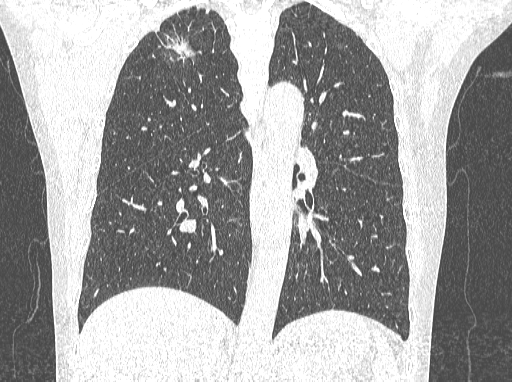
CT of the lungs, coronal reformatted image, lung window (level -700, width 1500 HU).
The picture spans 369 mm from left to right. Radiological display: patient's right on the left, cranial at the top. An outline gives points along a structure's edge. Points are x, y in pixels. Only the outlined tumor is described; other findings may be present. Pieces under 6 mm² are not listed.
Lesion within the upper right lung, with aerated lung around it, about 28 by 22 mm in this plane. Its outline runs through 165,36 187,37 188,45 191,49 193,49 193,53 191,57 191,63 188,64 186,68 180,68 177,64 170,63 171,58 175,57 176,54 172,50 164,48 161,45 160,40. Suspicious for primary lung cancer.